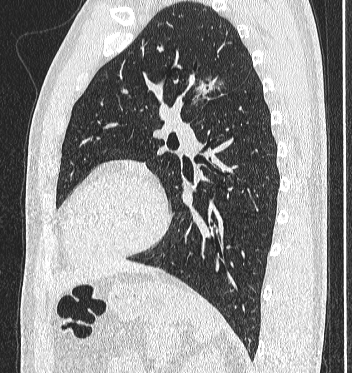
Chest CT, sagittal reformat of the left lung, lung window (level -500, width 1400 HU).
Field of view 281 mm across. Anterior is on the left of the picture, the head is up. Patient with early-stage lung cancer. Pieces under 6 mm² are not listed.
Description: A nodule is seen in the upper left lung, surrounded by aerated lung; it measures about 2.8 x 2.3 cm here.
Impression: In keeping with the known early-stage lung cancer.